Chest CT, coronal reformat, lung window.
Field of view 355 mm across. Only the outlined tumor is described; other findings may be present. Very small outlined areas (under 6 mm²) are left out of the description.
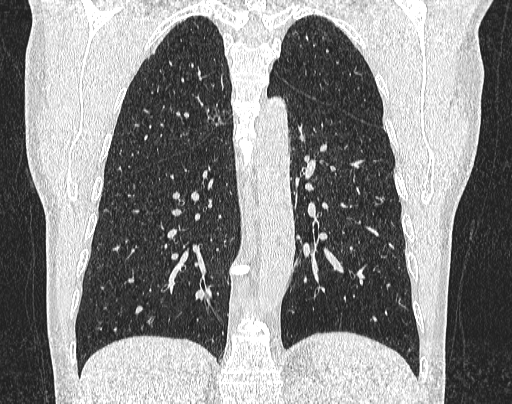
- Findings: A nodule is seen in the right lung; it measures about 21 x 17 mm here.
- Impression: Concerning for primary lung cancer.